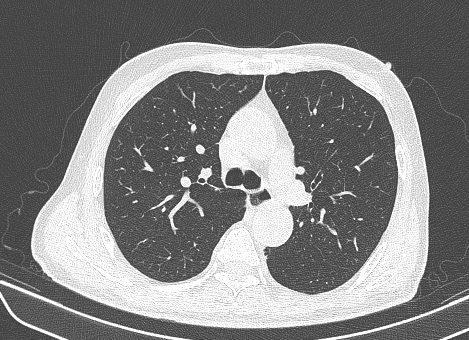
CT of the chest, axial image, lung window.
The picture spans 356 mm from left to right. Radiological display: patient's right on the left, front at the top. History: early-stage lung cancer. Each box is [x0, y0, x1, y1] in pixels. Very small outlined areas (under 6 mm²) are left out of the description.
{"findings": "Nodule within the right lung, about 7 x 5 mm in this plane. The tumor is larger on the slices above.", "position": "It lies within [159, 208, 167, 213]."}